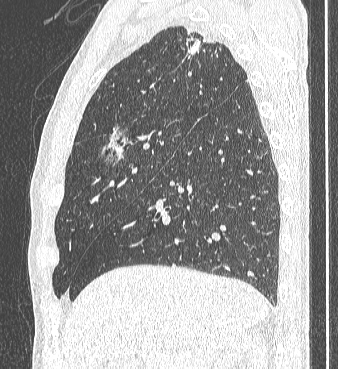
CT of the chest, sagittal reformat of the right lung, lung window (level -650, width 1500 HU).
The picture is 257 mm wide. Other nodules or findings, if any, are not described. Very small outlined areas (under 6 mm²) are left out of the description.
FINDINGS: Mass in the mid right lung, surrounded by aerated lung, anteriorly, about 30 x 27 mm in this plane.
Impression: Primary lung cancer should be considered.